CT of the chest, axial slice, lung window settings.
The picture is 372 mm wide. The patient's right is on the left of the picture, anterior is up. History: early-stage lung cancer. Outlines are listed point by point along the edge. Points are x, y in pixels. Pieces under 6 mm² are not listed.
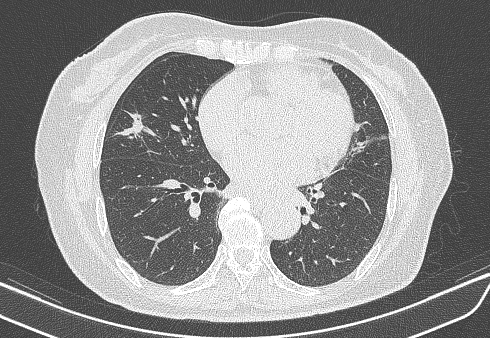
Findings: A solid nodule is seen in the right lung, surrounded by aerated lung; it measures about 22 by 18 mm here. Its outline runs through (137, 113) (140, 115) (141, 120) (147, 129) (146, 132) (142, 133) (139, 138) (134, 136) (130, 138) (127, 135) (123, 137) (120, 133) (121, 130) (125, 127) (128, 127) (133, 122) (132, 116).
IMPRESSION: This is the known early-stage lung cancer.